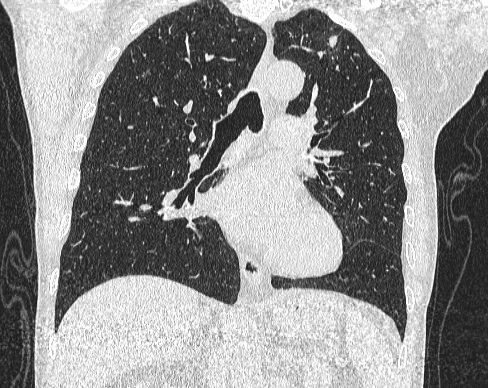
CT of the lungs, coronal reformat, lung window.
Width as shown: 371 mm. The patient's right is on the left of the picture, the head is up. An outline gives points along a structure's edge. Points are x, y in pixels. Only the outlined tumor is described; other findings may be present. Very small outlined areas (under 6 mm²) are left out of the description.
Description: A nodule is seen within the upper left lung, with aerated lung around it; it measures about 11 x 8 mm here. Only the margin of the tumor lies in this plane. Its outline runs through 331,36 336,36 336,44 334,48 329,48 329,42.